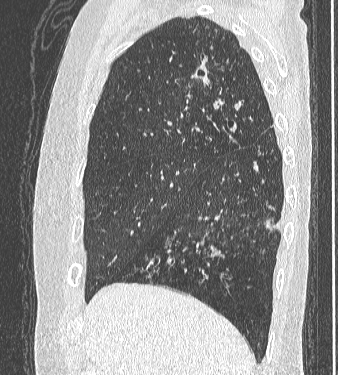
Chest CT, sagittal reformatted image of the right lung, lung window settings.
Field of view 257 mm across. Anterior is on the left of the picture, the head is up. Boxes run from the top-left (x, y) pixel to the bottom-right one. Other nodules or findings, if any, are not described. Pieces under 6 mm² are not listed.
Nodule in the lower right lung, surrounded by aerated lung, toward the back, about 10 by 9 mm in this plane. This plane passes near the tumor's edge. It lies within (263, 220) to (272, 229).